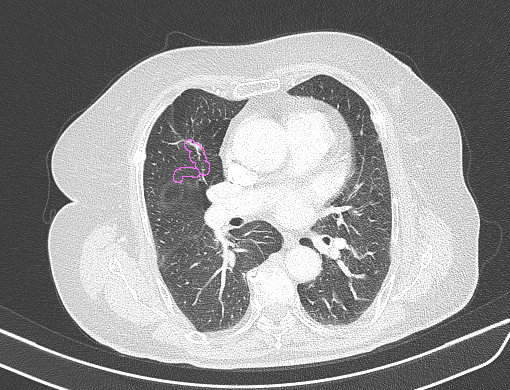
CT of the chest, axial image, lung window.
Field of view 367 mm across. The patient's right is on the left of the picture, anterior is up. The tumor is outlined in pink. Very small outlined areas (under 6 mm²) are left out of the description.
A mass is seen in the mid right lung, surrounded by aerated lung; it measures about 32 by 23 mm here. Primary lung cancer should be considered.